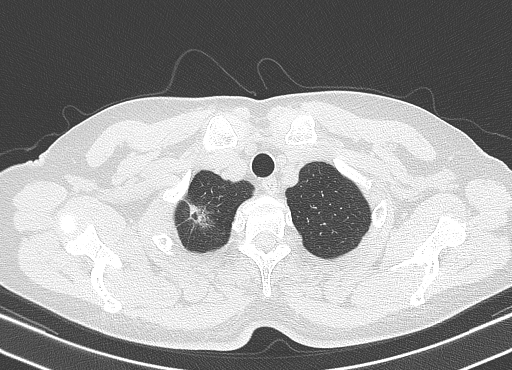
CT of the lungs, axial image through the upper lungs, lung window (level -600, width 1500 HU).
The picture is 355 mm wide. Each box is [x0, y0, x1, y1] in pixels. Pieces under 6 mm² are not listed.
- Findings: Two separate areas of tumor are outlined on this slice. The tumor lies within the upper right lung, with aerated lung around it. Part 1 measures about 2.2 x 2.1 cm. Part 2 measures about 4 by 4 mm.
- Position: Part 1. It lies within [187, 202, 215, 229]. Part 2. Its bounding box is [187, 201, 190, 204].
- Impression: Suspicious for primary lung cancer.